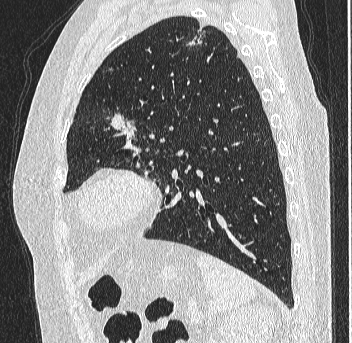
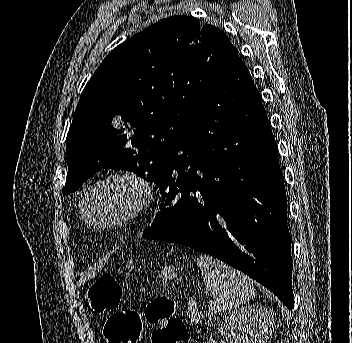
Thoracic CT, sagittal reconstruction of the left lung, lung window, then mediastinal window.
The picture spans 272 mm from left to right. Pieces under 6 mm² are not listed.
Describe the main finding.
Solid nodule within the mid left lung, with aerated lung around it, anteriorly, about 2.2 x 1.5 cm in this plane. Concerning for primary lung cancer.